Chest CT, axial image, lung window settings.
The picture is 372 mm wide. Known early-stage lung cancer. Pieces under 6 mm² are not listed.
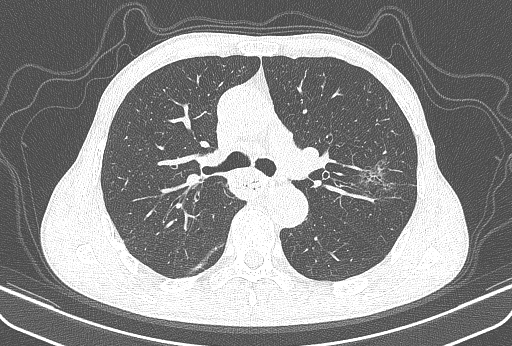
A nodule is seen in the mid left lung, surrounded by aerated lung; it measures about 2.6 x 2.2 cm here. In keeping with the known early-stage lung cancer.